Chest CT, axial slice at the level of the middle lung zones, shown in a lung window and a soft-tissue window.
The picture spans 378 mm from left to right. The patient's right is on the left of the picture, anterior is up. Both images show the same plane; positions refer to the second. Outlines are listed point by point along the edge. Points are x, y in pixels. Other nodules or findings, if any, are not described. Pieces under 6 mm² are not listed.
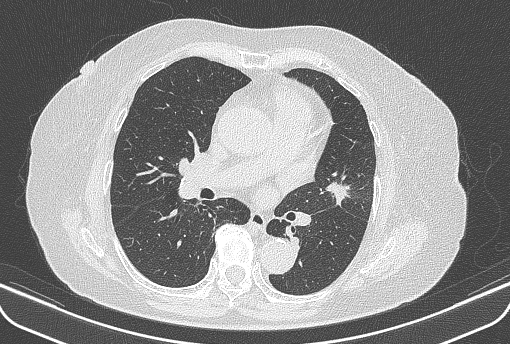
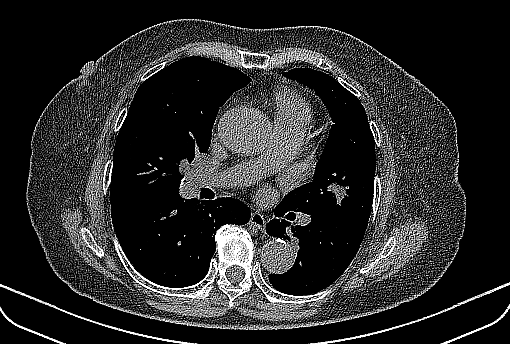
A solid nodule is seen in the mid left lung, surrounded by aerated lung; it measures about 2.1 x 2.1 cm here. Its outline runs through (341, 178) (344, 180) (343, 182) (349, 186) (350, 189) (348, 192) (350, 193) (351, 196) (348, 199) (345, 198) (342, 201) (342, 204) (338, 205) (336, 199) (337, 197) (332, 195) (330, 191) (329, 192) (326, 191) (325, 188) (329, 183) (332, 182) (337, 183). Suspicious for primary lung cancer.